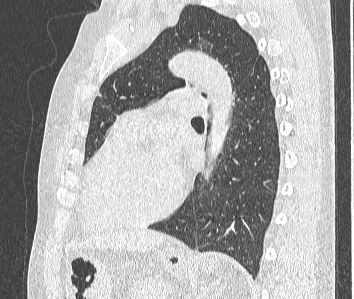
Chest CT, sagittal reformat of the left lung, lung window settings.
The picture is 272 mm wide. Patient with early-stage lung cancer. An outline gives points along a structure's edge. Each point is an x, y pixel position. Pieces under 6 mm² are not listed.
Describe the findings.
There is a nodule within the upper left lung, measuring about 12 by 11 mm on this plane. This is the known early-stage lung cancer.
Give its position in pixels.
Its outline runs through 199,38 208,38 209,41 211,42 211,47 206,48 197,47 197,42.